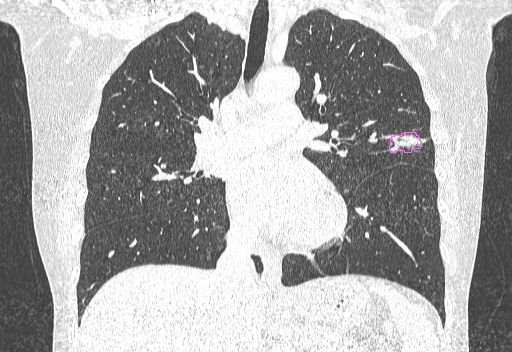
CT of the chest, coronal reformatted image, lung window (level -650, width 1500 HU).
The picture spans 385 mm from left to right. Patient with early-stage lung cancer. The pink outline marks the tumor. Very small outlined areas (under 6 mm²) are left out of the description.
{"findings": "This plane shows a solid nodule within the mid left lung, with aerated lung around it, about 24 x 15 mm.", "impression": "This is the known early-stage lung cancer."}